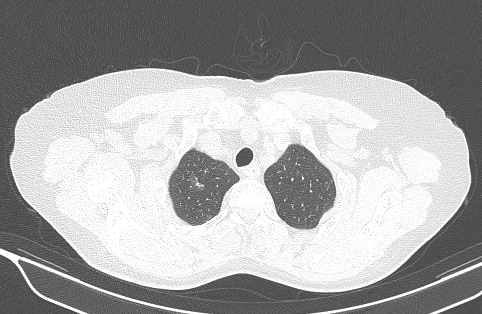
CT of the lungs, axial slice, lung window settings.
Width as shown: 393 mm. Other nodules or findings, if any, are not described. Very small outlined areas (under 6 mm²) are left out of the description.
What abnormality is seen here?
This slice shows a ground-glass nodule within the upper right lung, with aerated lung around it, about 1.7 x 1.1 cm. Suspicious for primary lung cancer.